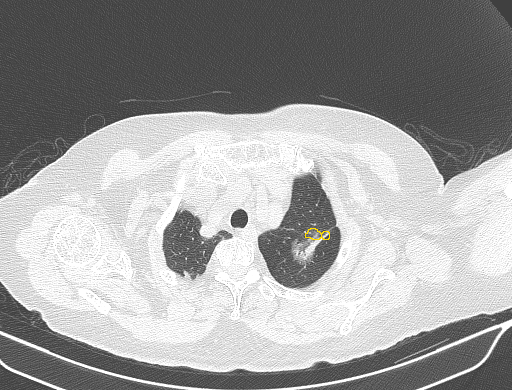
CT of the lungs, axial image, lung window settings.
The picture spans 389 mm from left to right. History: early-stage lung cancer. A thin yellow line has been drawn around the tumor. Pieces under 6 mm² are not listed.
The outlined tumor is cut in two separate parts on this slice. The tumor lies within the upper left lung, with aerated lung around it. Part 1 measures about 12 by 8 mm. Part 2 measures about 6 by 6 mm. The tumor is larger on the slices below.